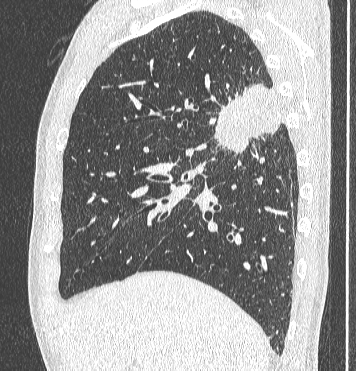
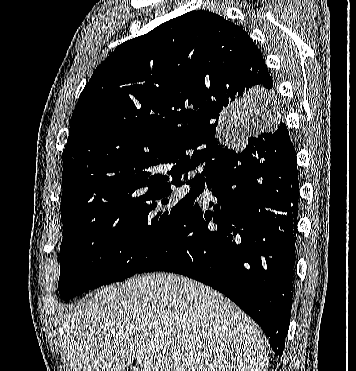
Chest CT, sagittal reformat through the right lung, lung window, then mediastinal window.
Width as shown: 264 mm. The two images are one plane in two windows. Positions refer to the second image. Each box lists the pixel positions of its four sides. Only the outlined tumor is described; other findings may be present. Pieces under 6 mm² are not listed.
- Findings: This plane shows a solid mass in the right lung, toward the back, about 60 x 45 mm.
- Appearance: It has a median CT number of about 45 HU.
- Position: left=214, top=81, right=283, bottom=151.
- Impression: Primary lung cancer should be considered.